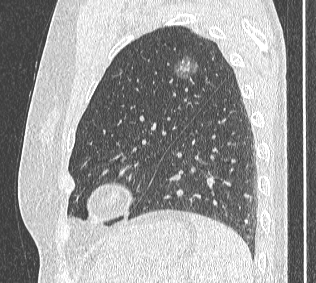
Chest CT, sagittal reconstruction of the left lung, lung window settings.
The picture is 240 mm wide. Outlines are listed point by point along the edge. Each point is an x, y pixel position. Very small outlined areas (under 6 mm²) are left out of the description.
A nodule is seen within the upper left lung, with aerated lung around it; it measures about 2.3 x 1.8 cm here. Its edge follows (180, 55) (194, 55) (195, 58) (197, 59) (196, 70) (192, 72) (189, 79) (177, 79) (177, 76) (174, 74) (174, 64) (175, 61) (178, 60). Primary lung cancer should be considered.